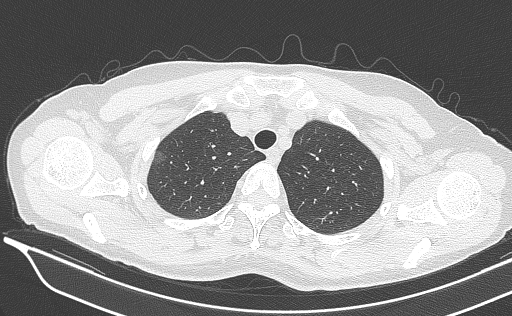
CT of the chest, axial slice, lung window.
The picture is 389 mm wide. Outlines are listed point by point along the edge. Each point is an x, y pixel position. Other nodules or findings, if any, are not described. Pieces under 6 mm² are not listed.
A nodule is seen in the upper right lung; it measures about 12 by 8 mm here. The tumor is larger on the slices below. Its outline runs through 158,152 162,154 162,160 161,164 159,166 156,166 153,164 153,161 154,156.